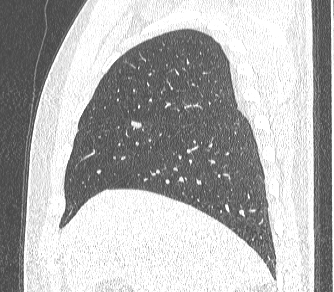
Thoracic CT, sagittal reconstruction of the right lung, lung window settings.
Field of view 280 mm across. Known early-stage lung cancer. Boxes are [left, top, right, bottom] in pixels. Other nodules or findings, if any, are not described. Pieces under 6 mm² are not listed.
- Findings: There is a solid nodule within the mid right lung, with aerated lung around it, measuring about 1.2 x 1.0 cm on this plane.
- Position: Its bounding box is [131, 119, 142, 130].
- Impression: This is the known early-stage lung cancer.